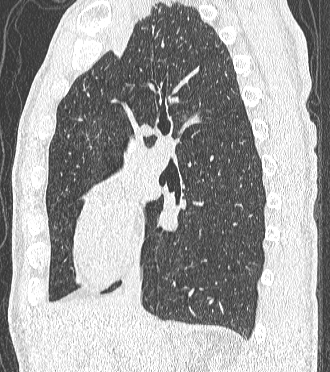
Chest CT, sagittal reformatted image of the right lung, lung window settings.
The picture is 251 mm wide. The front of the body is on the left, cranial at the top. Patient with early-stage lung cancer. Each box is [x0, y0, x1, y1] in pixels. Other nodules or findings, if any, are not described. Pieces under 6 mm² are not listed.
{"findings": "This plane shows a nodule within the right lung, with aerated lung around it, about 22 x 15 mm.", "position": "[179, 111, 202, 133].", "impression": "This is the known early-stage lung cancer."}